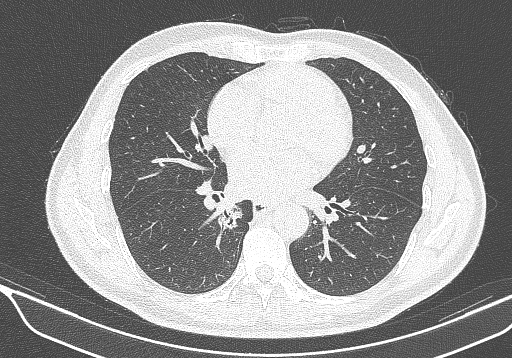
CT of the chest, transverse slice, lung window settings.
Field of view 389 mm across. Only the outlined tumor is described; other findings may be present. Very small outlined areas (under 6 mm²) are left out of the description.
- Findings: This slice shows a nodule in the right lung, about 2.4 x 1.7 cm.
- Impression: Concerning for primary lung cancer.